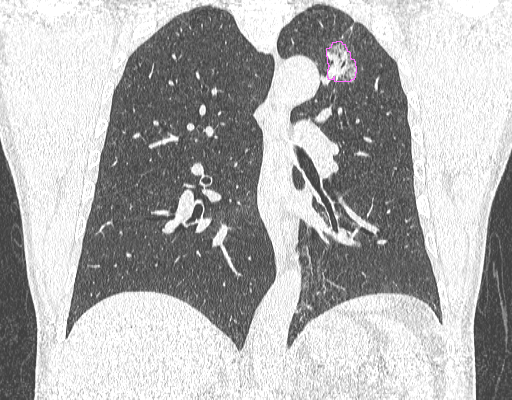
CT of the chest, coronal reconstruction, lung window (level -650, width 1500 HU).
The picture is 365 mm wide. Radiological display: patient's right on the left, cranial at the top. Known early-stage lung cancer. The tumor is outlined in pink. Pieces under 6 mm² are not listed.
{"findings": "There is a nodule in the upper left lung, surrounded by aerated lung, measuring about 30 x 22 mm on this plane.", "impression": "This is the known early-stage lung cancer."}